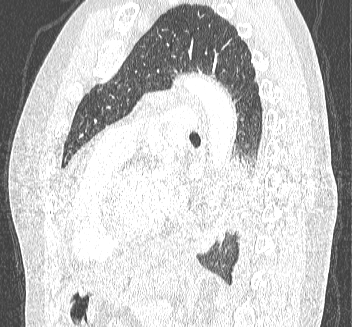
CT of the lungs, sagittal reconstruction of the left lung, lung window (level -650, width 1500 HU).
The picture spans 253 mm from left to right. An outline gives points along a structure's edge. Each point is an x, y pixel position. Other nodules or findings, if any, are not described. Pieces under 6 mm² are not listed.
Findings: Solid mass within the lower left lung, posteriorly, about 54 x 30 mm in this plane. Its outline runs through 236,157 244,160 243,169 251,173 254,184 251,194 254,201 245,207 245,217 238,221 236,227 221,229 216,226 212,216 213,211 224,205 221,194 224,184 221,183 220,174 224,164 231,163.
IMPRESSION: Concerning for primary lung cancer.